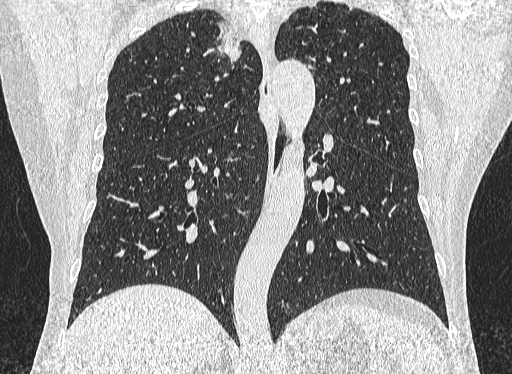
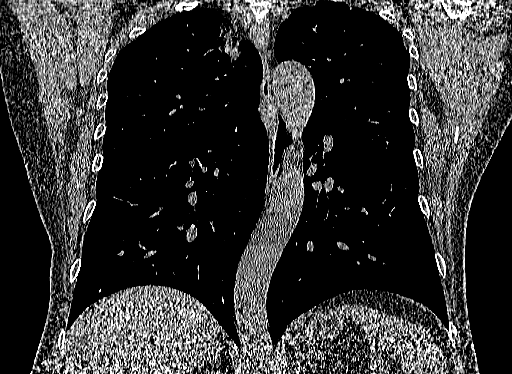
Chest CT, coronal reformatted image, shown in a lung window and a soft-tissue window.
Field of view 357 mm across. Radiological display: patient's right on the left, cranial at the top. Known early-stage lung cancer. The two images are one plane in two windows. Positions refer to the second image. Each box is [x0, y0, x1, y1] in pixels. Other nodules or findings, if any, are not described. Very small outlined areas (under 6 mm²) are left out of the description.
This plane shows a solid mass in the upper right lung, about 35 by 21 mm. Location on the image: [214, 19, 242, 66]. In keeping with the known early-stage lung cancer.